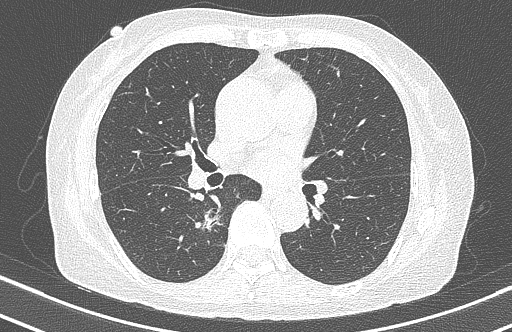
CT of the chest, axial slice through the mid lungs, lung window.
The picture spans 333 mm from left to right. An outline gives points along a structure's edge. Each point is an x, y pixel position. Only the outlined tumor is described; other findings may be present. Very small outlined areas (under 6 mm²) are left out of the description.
FINDINGS: A lesion is seen within the mid right lung, posteriorly; it measures about 17 by 16 mm here. Its edge follows 210,208 218,210 222,216 223,221 212,232 209,233 203,228 199,227 198,224 200,221 205,220 205,214.
Summary: Primary lung cancer should be considered.